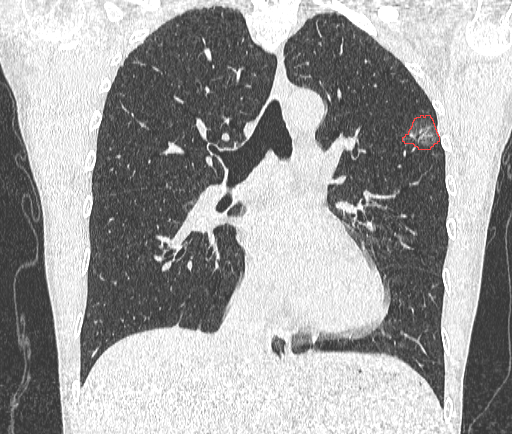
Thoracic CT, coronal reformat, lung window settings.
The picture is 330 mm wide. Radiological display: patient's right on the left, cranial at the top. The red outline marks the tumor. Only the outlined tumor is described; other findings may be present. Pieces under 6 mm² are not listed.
Nodule within the left lung, about 24 x 21 mm in this plane. Concerning for primary lung cancer.